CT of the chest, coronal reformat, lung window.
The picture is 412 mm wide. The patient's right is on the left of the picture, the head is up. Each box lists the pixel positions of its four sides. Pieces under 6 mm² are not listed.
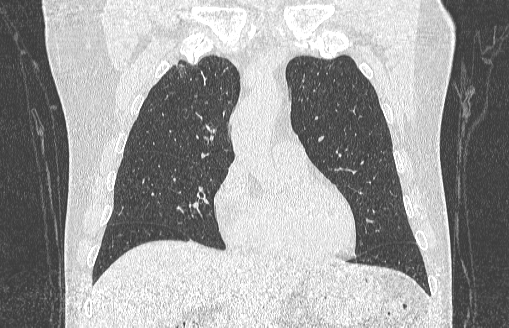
- Findings: A nodule is seen within the upper right lung, with aerated lung around it; it measures about 10 by 7 mm here. Only the margin of the tumor lies in this plane.
- Position: left=179, top=67, right=186, bottom=76.